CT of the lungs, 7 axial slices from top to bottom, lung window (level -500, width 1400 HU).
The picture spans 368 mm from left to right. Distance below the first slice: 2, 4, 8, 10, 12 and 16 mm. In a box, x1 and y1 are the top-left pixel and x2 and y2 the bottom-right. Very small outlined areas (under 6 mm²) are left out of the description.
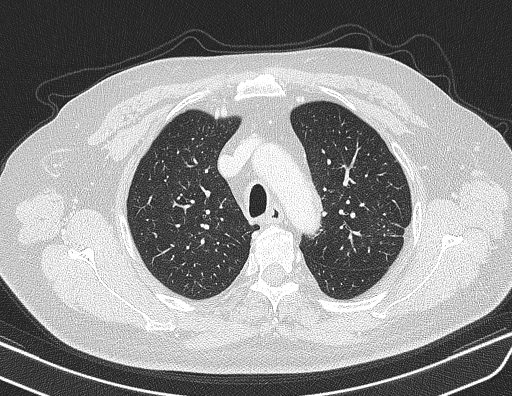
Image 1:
A nodule is seen in the upper left lung, surrounded by aerated lung; it measures about 10 by 5 mm here. The tumor is larger on the slices below. Location on the image: x1=383 y1=229 x2=394 y2=235.
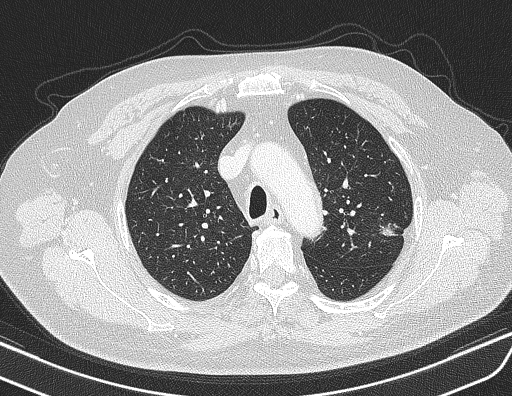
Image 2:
At this level it is about 14 x 10 mm. It lies within x1=379 y1=225 x2=396 y2=237.
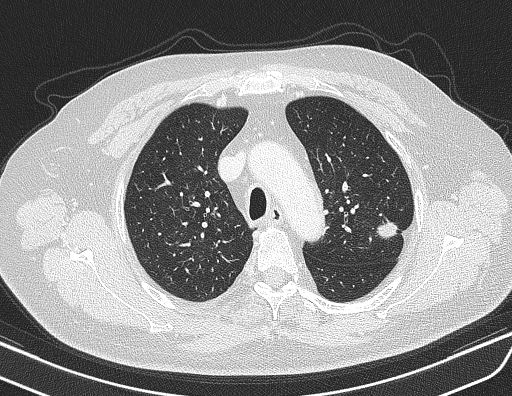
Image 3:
At this level it is about 18 by 13 mm.
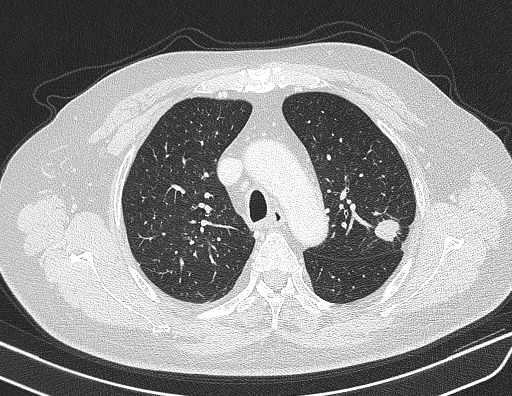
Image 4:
The solid nodule measures about 21 by 18 mm here.
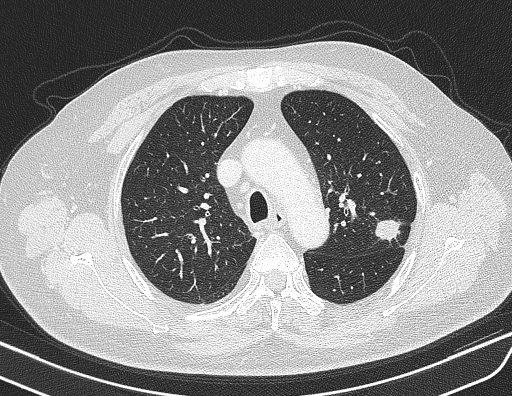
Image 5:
A solid nodule is seen within the left lung, with aerated lung around it; it measures about 19 by 17 mm here.
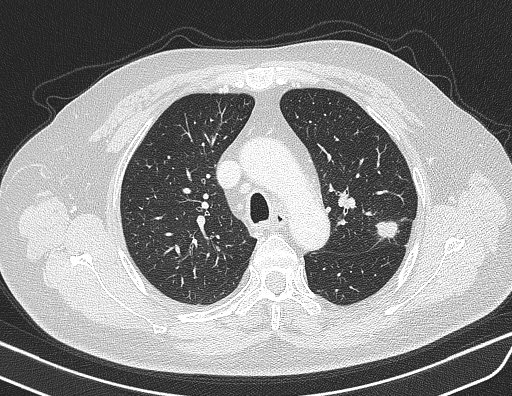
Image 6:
The solid nodule measures about 17 x 15 mm here.
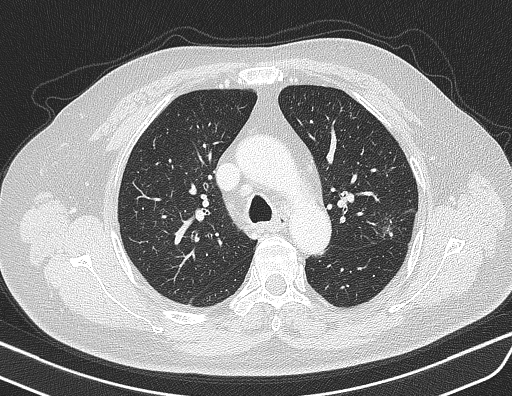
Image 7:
It measures about 10 by 9 mm on this slice. The tumor is larger on the slices above. Its bounding box is x1=381 y1=226 x2=392 y2=236.
Conclusion: The solid nodule measures 21 x 18 mm at its widest and spans 18 mm craniocaudally. Concerning for primary lung cancer.